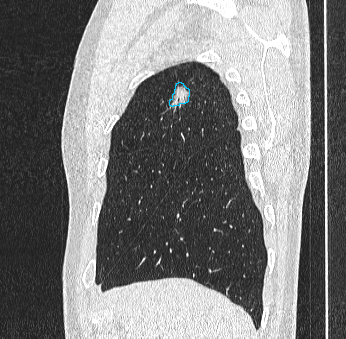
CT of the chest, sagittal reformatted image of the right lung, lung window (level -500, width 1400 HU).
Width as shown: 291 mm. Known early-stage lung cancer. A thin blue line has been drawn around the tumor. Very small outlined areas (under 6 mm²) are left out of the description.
On this image: There is a solid nodule in the right lung, surrounded by aerated lung, measuring about 2.0 x 1.4 cm on this plane.
Summary: In keeping with the known early-stage lung cancer.